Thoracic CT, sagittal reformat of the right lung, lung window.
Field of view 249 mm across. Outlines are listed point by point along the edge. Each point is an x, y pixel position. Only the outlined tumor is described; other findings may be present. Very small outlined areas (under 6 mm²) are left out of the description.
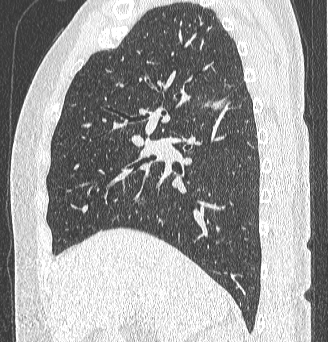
Findings: A nodule is seen in the right lung, surrounded by aerated lung, toward the back; it measures about 16 x 12 mm here. Outline: 220,97 225,97 226,100 229,101 229,107 226,107 223,112 211,110 210,105 213,101 218,101.
Impression: Suspicious for primary lung cancer.